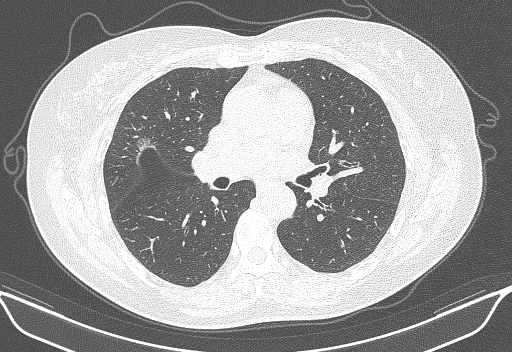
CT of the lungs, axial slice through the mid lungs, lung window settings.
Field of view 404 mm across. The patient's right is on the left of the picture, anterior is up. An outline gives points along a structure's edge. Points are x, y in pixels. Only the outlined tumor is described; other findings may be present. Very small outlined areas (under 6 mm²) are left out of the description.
This slice shows a nodule in the mid right lung, surrounded by aerated lung, about 24 x 16 mm. Its outline runs through (140, 137) (148, 137) (150, 141) (155, 139) (157, 140) (157, 144) (152, 145) (149, 148) (148, 152) (143, 151) (141, 157) (142, 161) (138, 162) (137, 161) (138, 148) (136, 139). Primary lung cancer should be considered.